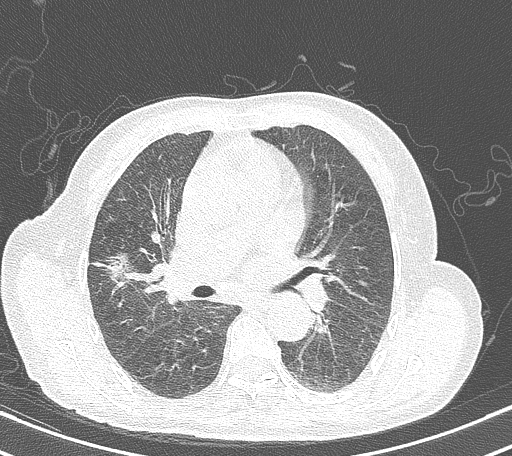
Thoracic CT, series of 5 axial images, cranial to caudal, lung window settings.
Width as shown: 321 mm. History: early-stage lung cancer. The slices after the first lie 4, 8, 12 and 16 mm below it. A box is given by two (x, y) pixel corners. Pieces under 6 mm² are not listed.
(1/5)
This slice shows a solid nodule within the mid right lung, with aerated lung around it, about 23 by 19 mm.
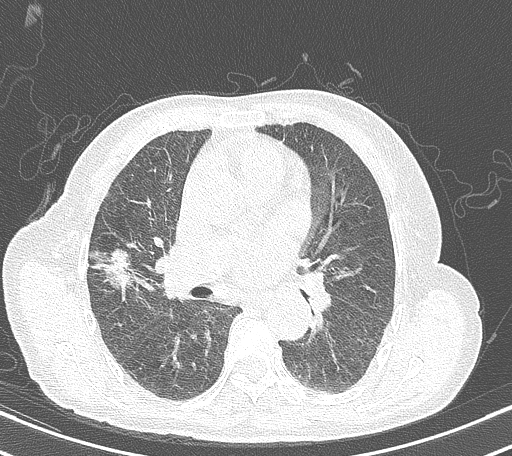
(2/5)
The solid nodule measures about 2.8 x 1.8 cm here.
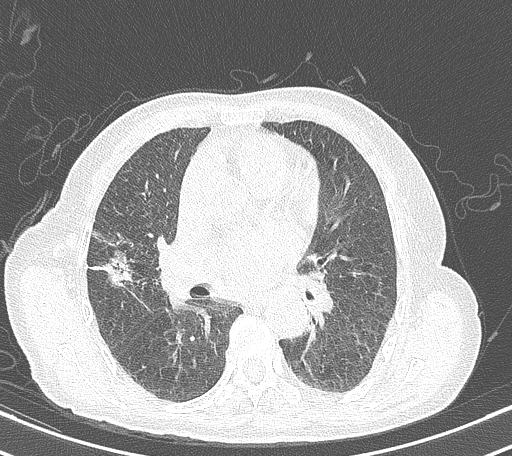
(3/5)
At this level it is about 24 by 16 mm.
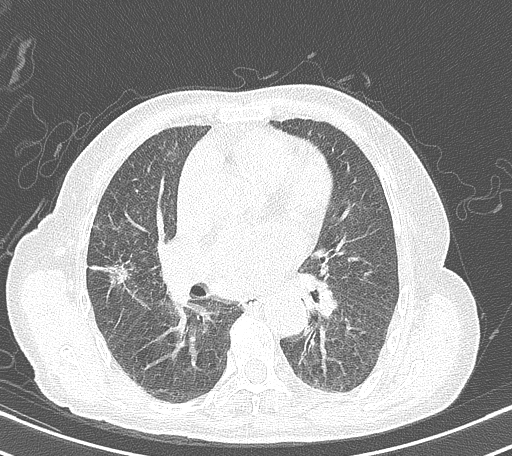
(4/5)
The nodule measures about 18 by 15 mm here.
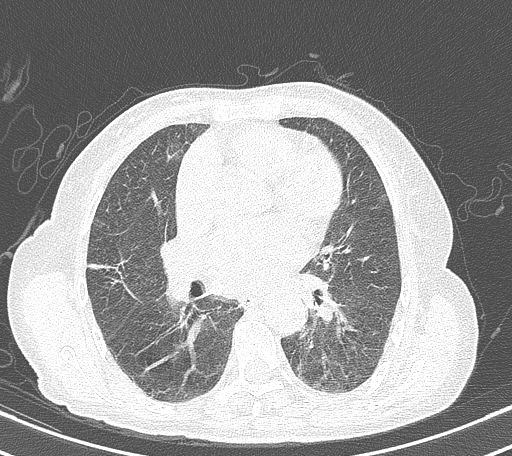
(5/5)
It measures about 12 x 9 mm on this slice. The tumor is larger on the slices above. Position: (112, 264)-(125, 281).
IMPRESSION: The solid nodule measures 28 by 18 mm at its widest and spans 24 mm craniocaudally. This is the known early-stage lung cancer.